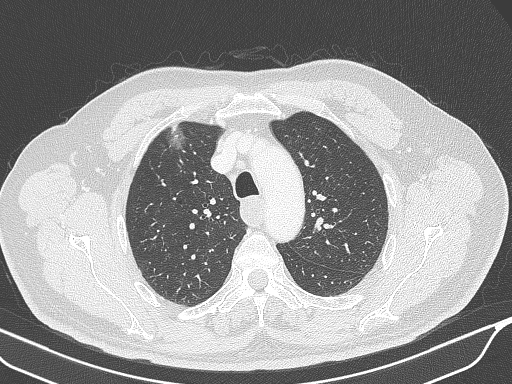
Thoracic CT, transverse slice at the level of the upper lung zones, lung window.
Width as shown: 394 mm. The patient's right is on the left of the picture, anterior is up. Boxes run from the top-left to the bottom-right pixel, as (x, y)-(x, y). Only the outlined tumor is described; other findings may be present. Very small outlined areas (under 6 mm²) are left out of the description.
{"findings": "A nodule is seen in the upper right lung, surrounded by aerated lung, anteriorly; it measures about 1.6 x 1.6 cm here.", "position": "(169, 129)-(185, 148).", "impression": "Concerning for primary lung cancer."}